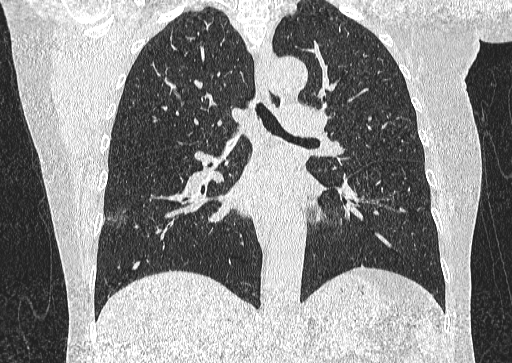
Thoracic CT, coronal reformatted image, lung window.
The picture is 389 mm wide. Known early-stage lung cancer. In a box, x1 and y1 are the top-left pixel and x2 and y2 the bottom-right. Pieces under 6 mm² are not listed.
FINDINGS: This plane shows a nodule in the lower right lung, surrounded by aerated lung, about 2.0 x 1.4 cm. Position: x1=107 y1=205 x2=126 y2=223.
Conclusion: In keeping with the known early-stage lung cancer.